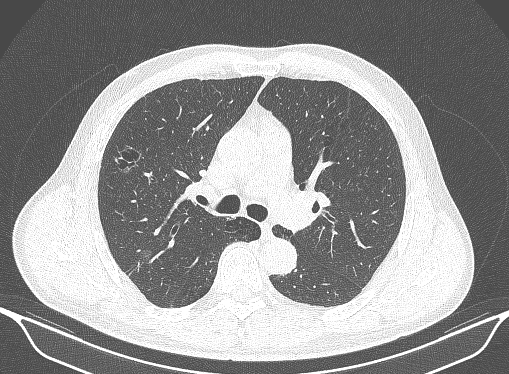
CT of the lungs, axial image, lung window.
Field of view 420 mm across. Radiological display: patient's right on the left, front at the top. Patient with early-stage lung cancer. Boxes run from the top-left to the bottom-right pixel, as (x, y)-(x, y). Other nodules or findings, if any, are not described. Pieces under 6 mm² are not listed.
A nodule is seen within the mid right lung, with aerated lung around it, toward the back; it measures about 13 by 10 mm here. Its bounding box is (137, 249)-(151, 263). This is the known early-stage lung cancer.